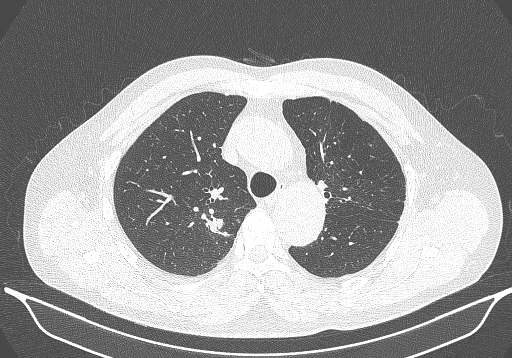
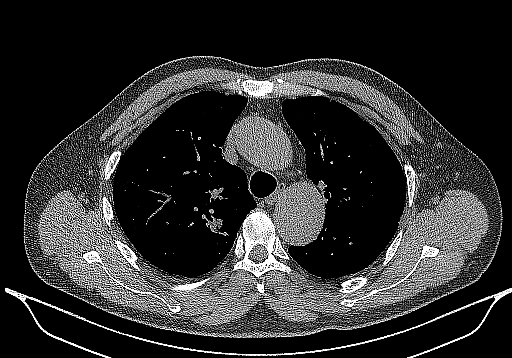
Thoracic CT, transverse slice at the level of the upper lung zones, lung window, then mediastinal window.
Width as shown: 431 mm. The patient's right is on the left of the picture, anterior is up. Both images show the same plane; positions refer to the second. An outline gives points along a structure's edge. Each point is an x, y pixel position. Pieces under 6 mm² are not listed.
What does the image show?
A lesion is seen in the upper right lung, posteriorly; it measures about 17 by 14 mm here. The tumor is larger on the slices above.
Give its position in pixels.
Outline: 212,217 216,217 223,220 224,225 219,231 217,230 212,232 206,226 205,224 206,221 209,220.